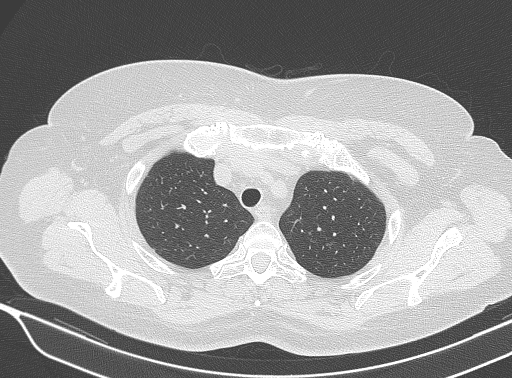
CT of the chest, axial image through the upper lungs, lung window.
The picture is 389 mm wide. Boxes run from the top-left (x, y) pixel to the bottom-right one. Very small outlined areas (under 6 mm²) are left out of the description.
A nodule is seen within the upper left lung, toward the front; it measures about 9 by 5 mm here. The tumor is larger on the slices below. Location on the image: (345, 177) to (355, 185).